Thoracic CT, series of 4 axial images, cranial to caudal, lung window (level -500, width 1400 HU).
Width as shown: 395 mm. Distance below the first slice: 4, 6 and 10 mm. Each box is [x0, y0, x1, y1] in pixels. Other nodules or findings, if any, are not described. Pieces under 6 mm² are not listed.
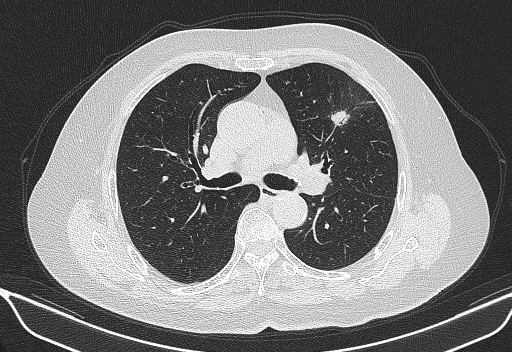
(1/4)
A solid nodule is seen in the left lung, surrounded by aerated lung, anteriorly; it measures about 17 x 14 mm here. It lies within [331, 109, 349, 128].
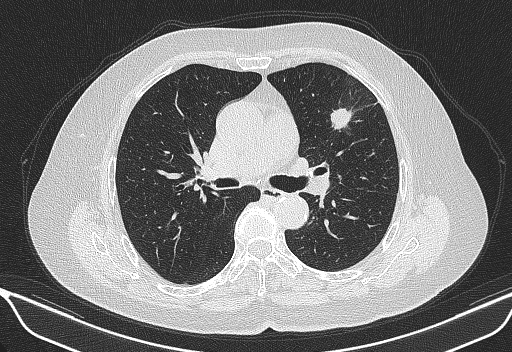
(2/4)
Solid nodule in the mid left lung, surrounded by aerated lung, anteriorly, about 22 by 19 mm in this plane. It lies within [330, 107, 351, 134].
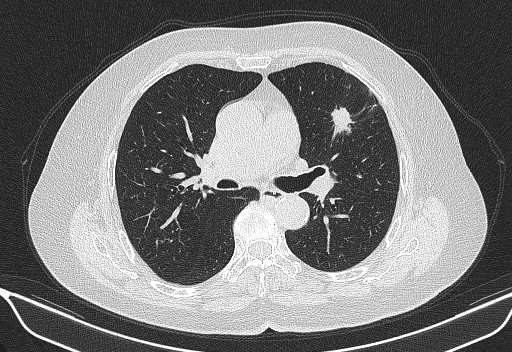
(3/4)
It measures about 23 x 19 mm on this slice. Its bounding box is [331, 107, 353, 135].
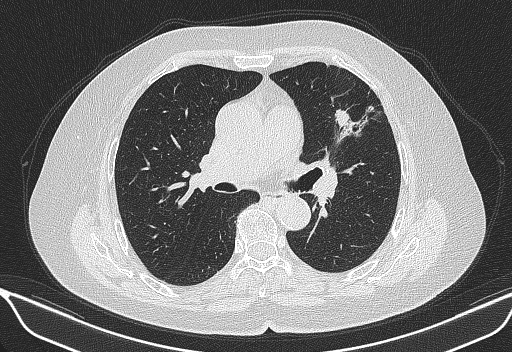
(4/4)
The solid nodule measures about 23 x 14 mm here. It lies within [334, 108, 354, 136].
Summary: The solid nodule measures 2.3 x 1.9 cm at its widest and spans 18 mm craniocaudally. Concerning for primary lung cancer.